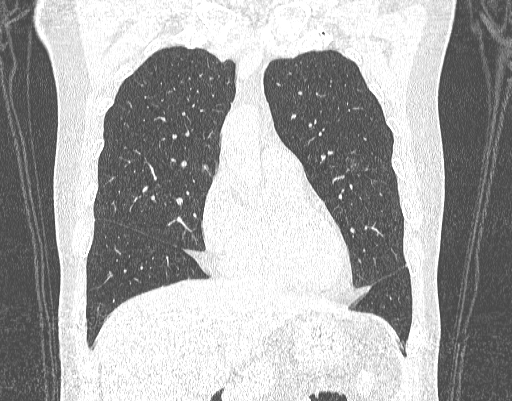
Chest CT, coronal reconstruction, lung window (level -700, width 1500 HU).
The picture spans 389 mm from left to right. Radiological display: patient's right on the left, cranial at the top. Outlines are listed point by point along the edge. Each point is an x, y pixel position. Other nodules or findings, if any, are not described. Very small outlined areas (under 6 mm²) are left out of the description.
Findings: Nodule in the mid left lung, surrounded by aerated lung, about 1.2 x 1.0 cm in this plane. Its edge follows (350, 158) (355, 158) (355, 160) (359, 162) (357, 171) (348, 171) (348, 166) (350, 165).
Summary: Concerning for primary lung cancer.